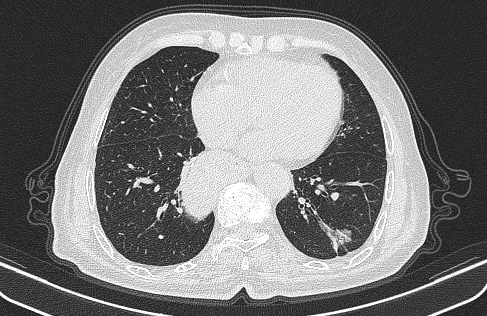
CT of the chest, axial image through the lower lungs, lung window (level -500, width 1400 HU).
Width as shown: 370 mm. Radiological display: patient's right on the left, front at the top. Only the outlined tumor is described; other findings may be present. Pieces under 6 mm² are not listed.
FINDINGS: Lesion within the lower left lung, with aerated lung around it, posteriorly, about 29 x 19 mm in this plane.
Impression: Primary lung cancer should be considered.